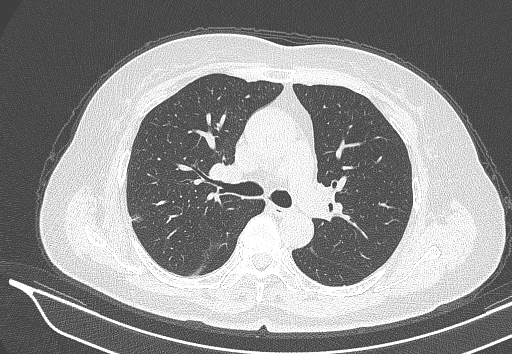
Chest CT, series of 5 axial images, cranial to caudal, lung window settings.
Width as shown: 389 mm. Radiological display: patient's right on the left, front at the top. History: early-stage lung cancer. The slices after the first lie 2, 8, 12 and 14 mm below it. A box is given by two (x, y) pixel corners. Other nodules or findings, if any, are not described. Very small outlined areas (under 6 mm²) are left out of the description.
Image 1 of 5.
A nodule is seen in the right lung, surrounded by aerated lung; it measures about 10 by 8 mm here. The tumor is larger on the slices below. Its bounding box is (132, 213)-(144, 223).
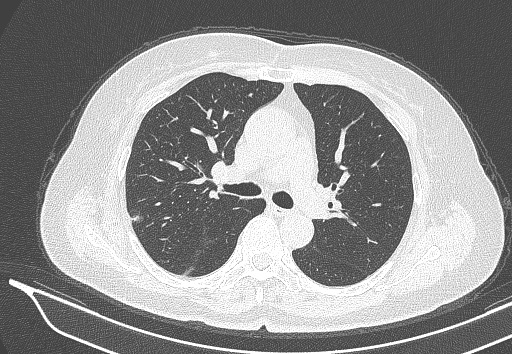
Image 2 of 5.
A nodule is seen within the right lung; it measures about 13 by 12 mm here. Position: (130, 210)-(145, 224).
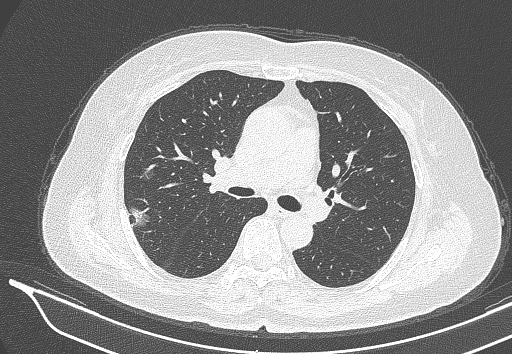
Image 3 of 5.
There is a nodule in the mid right lung, measuring about 20 by 14 mm on this slice.
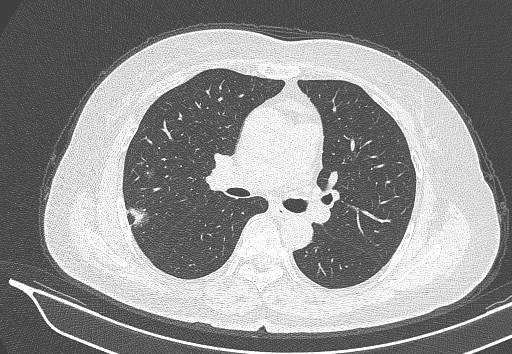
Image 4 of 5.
A nodule is seen within the mid right lung; it measures about 2.1 x 1.5 cm here.
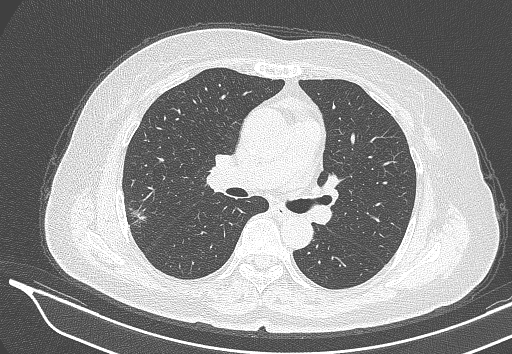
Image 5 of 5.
A nodule is seen in the mid right lung, surrounded by aerated lung; it measures about 19 by 13 mm here.
IMPRESSION: Nodule measuring 21 x 15 mm on its widest slice and 19 mm from top to bottom, volume about 2.1 mL. In keeping with the known early-stage lung cancer.